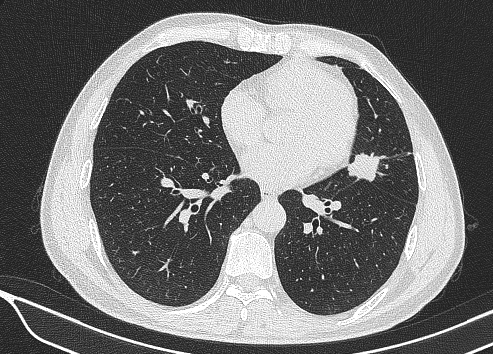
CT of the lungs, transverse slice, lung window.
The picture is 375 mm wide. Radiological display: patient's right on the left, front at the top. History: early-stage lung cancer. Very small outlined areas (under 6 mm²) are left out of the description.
{"findings": "A solid nodule is seen within the left lung, with aerated lung around it; it measures about 2.6 x 2.4 cm here.", "impression": "In keeping with the known early-stage lung cancer."}